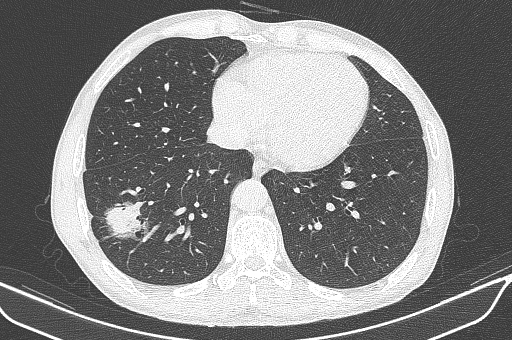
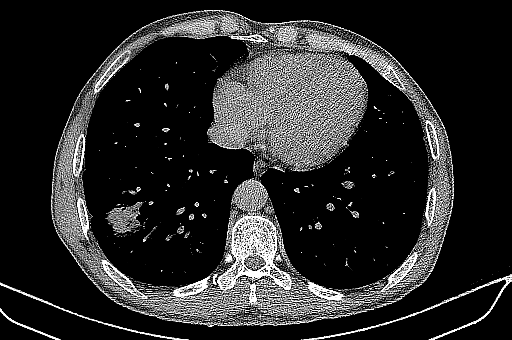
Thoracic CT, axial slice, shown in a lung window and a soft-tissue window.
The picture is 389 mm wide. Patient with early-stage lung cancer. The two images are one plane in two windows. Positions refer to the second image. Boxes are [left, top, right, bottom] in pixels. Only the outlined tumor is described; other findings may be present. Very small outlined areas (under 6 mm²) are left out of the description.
{"findings": "Solid mass within the lower right lung, with aerated lung around it, toward the back, about 38 x 30 mm in this plane.", "position": "It lies within [104, 201, 152, 239].", "impression": "In keeping with the known early-stage lung cancer."}